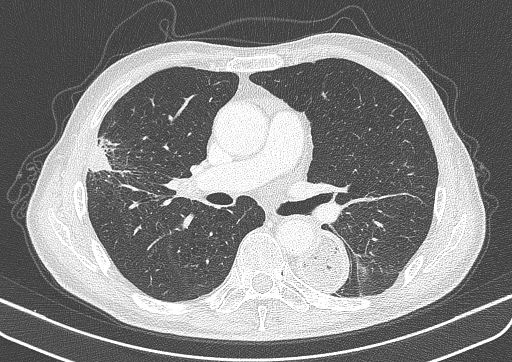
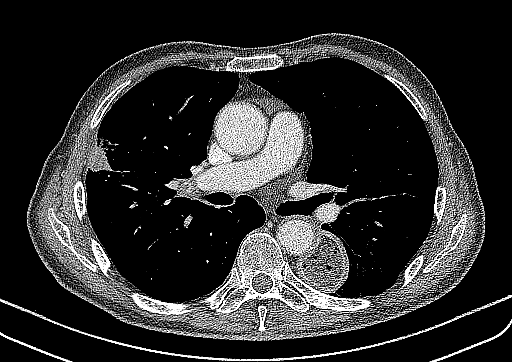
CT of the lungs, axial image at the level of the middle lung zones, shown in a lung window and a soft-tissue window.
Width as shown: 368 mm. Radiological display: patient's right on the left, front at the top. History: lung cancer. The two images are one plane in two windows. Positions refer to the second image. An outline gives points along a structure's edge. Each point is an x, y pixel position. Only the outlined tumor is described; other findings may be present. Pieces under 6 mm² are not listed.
A lesion is seen in the mid right lung; it measures about 23 x 21 mm here. It has a median density of about 50 HU. Its edge follows (99, 143) (107, 146) (107, 149) (102, 150) (103, 153) (104, 151) (107, 151) (110, 158) (114, 157) (112, 159) (108, 157) (106, 159) (106, 162) (112, 167) (110, 172) (92, 172) (88, 167) (88, 165) (93, 162) (94, 151) (97, 149). In keeping with the known lung cancer.